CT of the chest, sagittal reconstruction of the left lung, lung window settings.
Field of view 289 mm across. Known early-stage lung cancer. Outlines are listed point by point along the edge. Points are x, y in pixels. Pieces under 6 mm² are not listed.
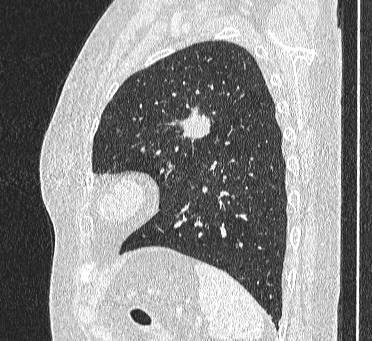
This plane shows a solid nodule in the mid left lung, surrounded by aerated lung, about 2.7 x 2.7 cm. Outline: 193,107 198,108 201,113 205,113 210,118 210,128 207,135 205,135 203,139 195,138 192,141 191,139 184,137 185,131 177,121 179,118 184,120 185,117 188,117 189,112. This is the known early-stage lung cancer.